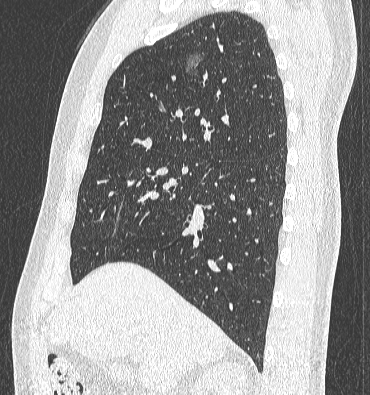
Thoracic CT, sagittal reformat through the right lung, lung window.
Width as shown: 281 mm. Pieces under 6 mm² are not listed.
FINDINGS: A ground-glass nodule is seen within the upper right lung, with aerated lung around it; it measures about 19 by 15 mm here.
Conclusion: Primary lung cancer should be considered.